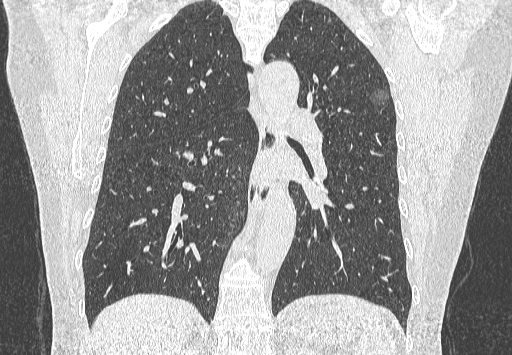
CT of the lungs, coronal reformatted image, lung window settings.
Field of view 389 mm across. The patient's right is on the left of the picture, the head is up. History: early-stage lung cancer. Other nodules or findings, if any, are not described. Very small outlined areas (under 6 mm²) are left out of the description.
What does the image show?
A nodule is seen within the left lung, with aerated lung around it; it measures about 17 by 13 mm here. This is the known early-stage lung cancer.